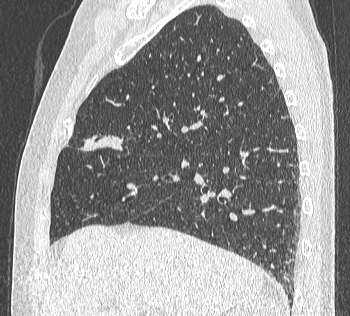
CT of the lungs, sagittal reformat through the right lung, lung window (level -600, width 1600 HU).
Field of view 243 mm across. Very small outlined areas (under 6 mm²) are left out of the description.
Solid mass in the mid right lung, surrounded by aerated lung, anteriorly, about 3.2 x 1.6 cm in this plane. Concerning for primary lung cancer.